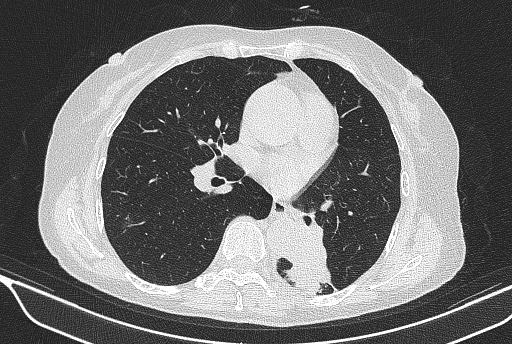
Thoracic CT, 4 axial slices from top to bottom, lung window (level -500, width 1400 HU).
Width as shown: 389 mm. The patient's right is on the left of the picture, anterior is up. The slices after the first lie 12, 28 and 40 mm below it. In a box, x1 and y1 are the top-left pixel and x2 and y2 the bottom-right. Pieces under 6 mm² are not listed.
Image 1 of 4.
There is a solid mass in the mid left lung, posteriorly, measuring about 53 x 37 mm on this slice. Location on the image: x1=286 y1=225 x2=330 y2=292.
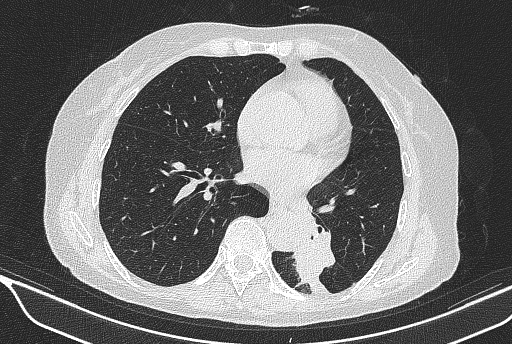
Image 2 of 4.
Solid mass within the left lung, toward the back, about 57 by 32 mm in this plane. It lies within x1=294 y1=225 x2=334 y2=298.
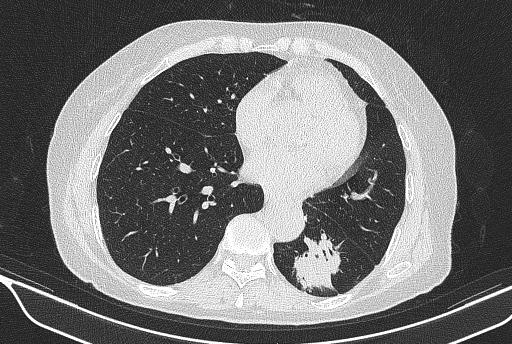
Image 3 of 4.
There is a solid mass in the lower left lung, surrounded by aerated lung, toward the back, measuring about 4.2 x 3.3 cm on this slice. Location on the image: x1=295 y1=236 x2=338 y2=288.
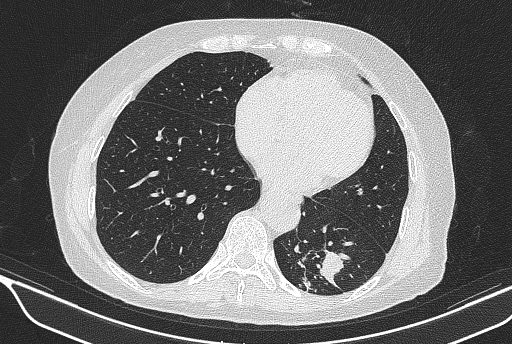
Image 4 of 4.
The lesion measures about 25 by 21 mm here. This slice lies near the lower end of the tumor. Its bounding box is x1=317 y1=250 x2=347 y2=279.
Impression: Solid mass measuring 57 by 32 mm on its widest slice and 59 mm from top to bottom, volume about 49 mL. Primary lung cancer should be considered.